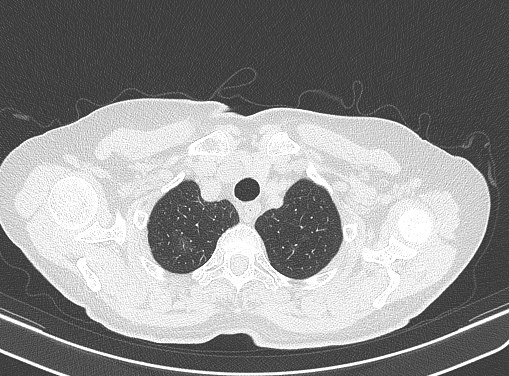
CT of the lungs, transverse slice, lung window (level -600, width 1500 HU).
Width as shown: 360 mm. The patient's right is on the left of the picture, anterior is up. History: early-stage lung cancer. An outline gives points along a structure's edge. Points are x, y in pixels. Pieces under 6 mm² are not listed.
FINDINGS: A nodule is seen within the upper right lung, with aerated lung around it; it measures about 13 by 9 mm here. Outline: (183, 237) (186, 237) (188, 243) (192, 243) (194, 250) (191, 250) (190, 246) (188, 246) (186, 250) (183, 250) (183, 247) (185, 245) (184, 243) (181, 243).
IMPRESSION: This is the known early-stage lung cancer.